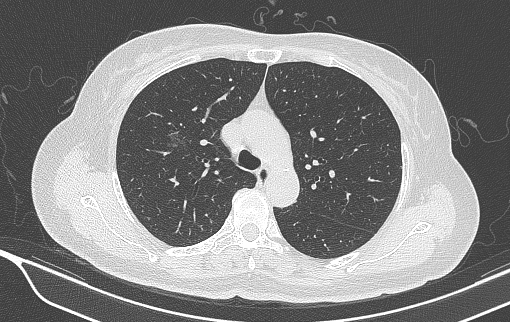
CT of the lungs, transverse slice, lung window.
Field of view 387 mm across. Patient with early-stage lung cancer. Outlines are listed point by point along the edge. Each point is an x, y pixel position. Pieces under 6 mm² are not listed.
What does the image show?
A nodule is seen in the upper right lung, surrounded by aerated lung; it measures about 2.0 x 1.6 cm here. In keeping with the known early-stage lung cancer.
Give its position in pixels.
Its outline runs through (168, 129) (179, 130) (181, 133) (187, 136) (189, 140) (183, 146) (173, 149) (168, 143) (168, 134) (166, 132).